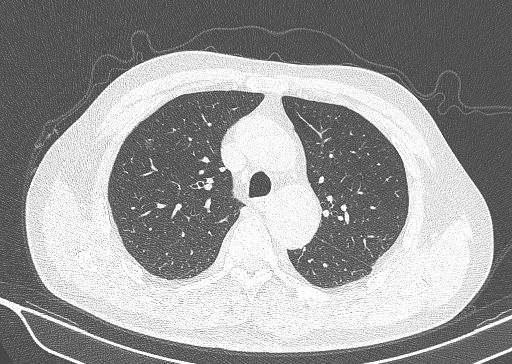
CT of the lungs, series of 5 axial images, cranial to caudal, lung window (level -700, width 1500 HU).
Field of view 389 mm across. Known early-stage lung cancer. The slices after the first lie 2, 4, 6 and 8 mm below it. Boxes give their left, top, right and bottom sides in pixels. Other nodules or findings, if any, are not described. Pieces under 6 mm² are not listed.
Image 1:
Pure ground-glass nodule within the upper right lung, with aerated lung around it, toward the front, about 10 by 7 mm in this plane. Location on the image: left=145, top=142, right=157, bottom=151.
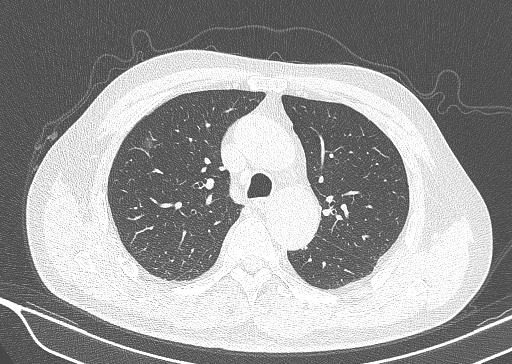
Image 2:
This slice shows a pure ground-glass nodule in the right lung, surrounded by aerated lung, toward the front, about 13 by 8 mm. Position: left=145, top=138, right=158, bottom=149.
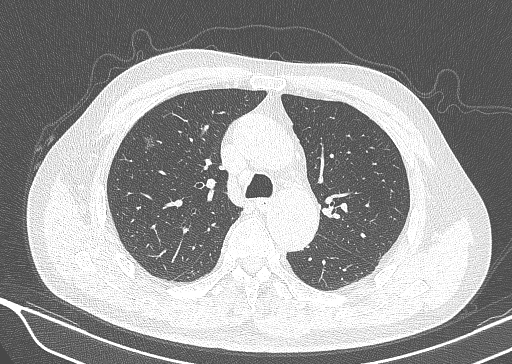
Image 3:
It measures about 13 x 11 mm on this slice. Location on the image: left=143, top=135, right=157, bottom=149.
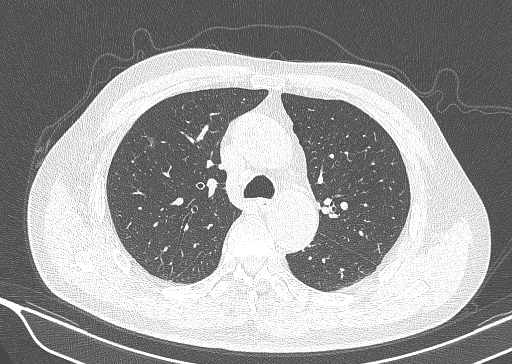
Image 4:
At this level it is about 11 by 9 mm. It lies within left=145, top=135, right=156, bottom=149.
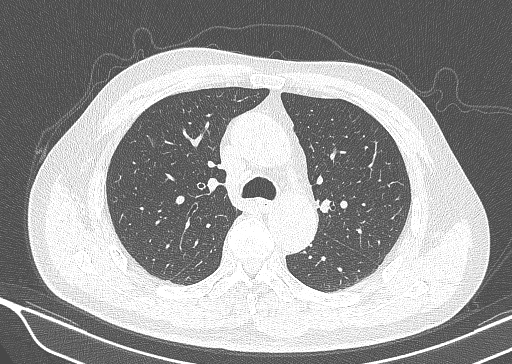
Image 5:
The nodule measures about 9 x 7 mm here. Location on the image: left=147, top=138, right=154, bottom=148.
IMPRESSION: Ground-glass nodule measuring 13 x 11 mm on its widest slice and 14 mm from top to bottom, volume about 0.61 mL. This is the known early-stage lung cancer.